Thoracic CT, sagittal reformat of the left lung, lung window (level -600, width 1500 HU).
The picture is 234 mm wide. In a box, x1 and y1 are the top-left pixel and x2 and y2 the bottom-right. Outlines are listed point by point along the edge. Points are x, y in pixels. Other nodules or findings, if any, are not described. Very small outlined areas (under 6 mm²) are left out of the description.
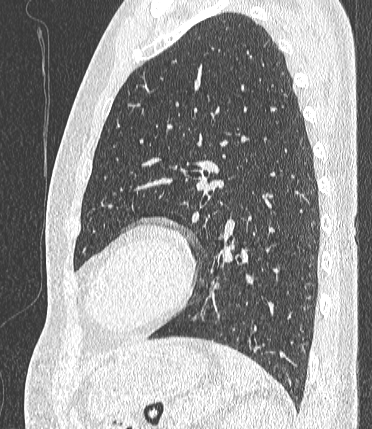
Two separate areas of tumor are outlined on this plane. The tumor lies within the lower left lung, with aerated lung around it, posteriorly. Part 1 measures about 10 by 7 mm. Part 2 measures about 4 by 4 mm. This plane passes near the tumor's edge. Part 1. Its edge follows 263,340 265,342 265,346 261,347 264,352 263,355 261,355 260,351 255,349 255,345 256,343 259,343 261,347. Part 2. It lies within x1=250 y1=339 x2=254 y2=343.